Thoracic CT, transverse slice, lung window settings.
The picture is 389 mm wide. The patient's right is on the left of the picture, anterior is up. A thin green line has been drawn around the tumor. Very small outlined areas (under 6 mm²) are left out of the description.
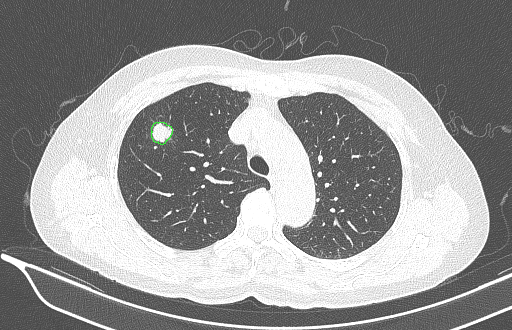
On this image: Solid nodule in the upper right lung, surrounded by aerated lung, toward the front, about 17 x 16 mm in this plane.
Summary: Suspicious for primary lung cancer.